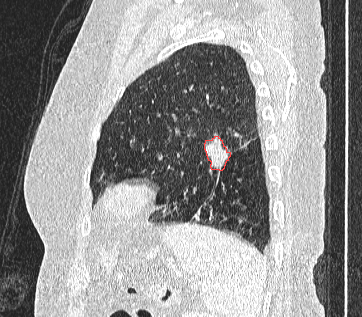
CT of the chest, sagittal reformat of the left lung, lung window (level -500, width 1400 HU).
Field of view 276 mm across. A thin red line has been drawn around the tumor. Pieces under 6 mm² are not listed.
Solid nodule within the left lung, with aerated lung around it, about 26 by 18 mm in this plane. Suspicious for primary lung cancer.